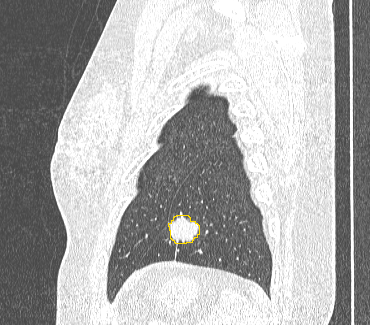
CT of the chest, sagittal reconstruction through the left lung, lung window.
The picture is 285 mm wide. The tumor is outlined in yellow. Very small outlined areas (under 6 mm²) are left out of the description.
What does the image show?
There is a solid nodule within the lower left lung, with aerated lung around it, measuring about 24 by 22 mm on this plane. Suspicious for primary lung cancer.